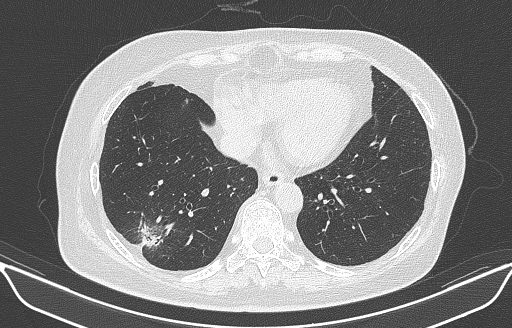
Chest CT, axial slice, lung window (level -600, width 1500 HU).
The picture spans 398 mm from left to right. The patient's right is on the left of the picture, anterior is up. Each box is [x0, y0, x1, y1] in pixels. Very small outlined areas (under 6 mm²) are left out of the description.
This slice shows a nodule in the lower right lung, surrounded by aerated lung, posteriorly, about 24 x 22 mm. Its bounding box is [138, 220, 167, 248]. Primary lung cancer should be considered.